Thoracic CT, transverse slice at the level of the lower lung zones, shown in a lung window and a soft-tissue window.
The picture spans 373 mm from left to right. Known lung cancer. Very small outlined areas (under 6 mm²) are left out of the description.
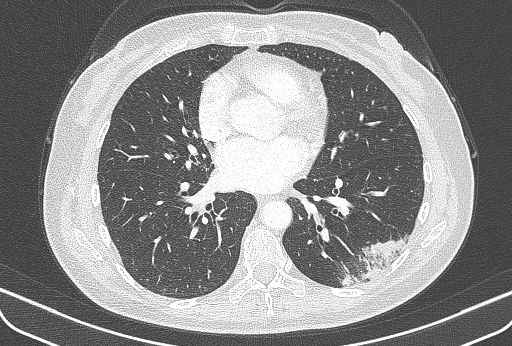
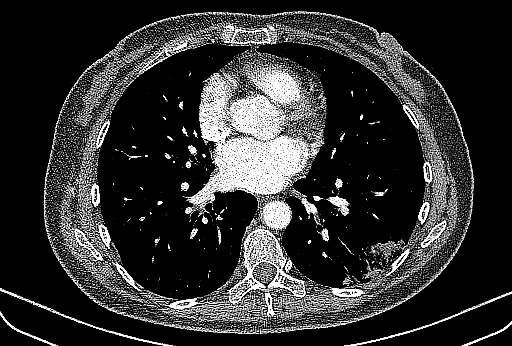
Mass within the lower left lung, toward the back, about 39 x 24 mm in this plane. In keeping with the known lung cancer.